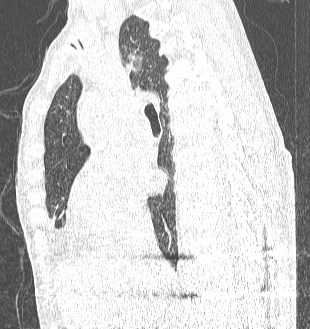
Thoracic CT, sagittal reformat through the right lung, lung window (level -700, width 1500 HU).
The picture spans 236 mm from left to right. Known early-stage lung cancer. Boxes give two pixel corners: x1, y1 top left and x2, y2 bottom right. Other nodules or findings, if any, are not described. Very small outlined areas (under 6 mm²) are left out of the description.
- Findings: Nodule in the upper right lung, about 1.6 x 1.5 cm in this plane.
- Position: It lies within x1=127 y1=54 x2=143 y2=71.
- Impression: In keeping with the known early-stage lung cancer.